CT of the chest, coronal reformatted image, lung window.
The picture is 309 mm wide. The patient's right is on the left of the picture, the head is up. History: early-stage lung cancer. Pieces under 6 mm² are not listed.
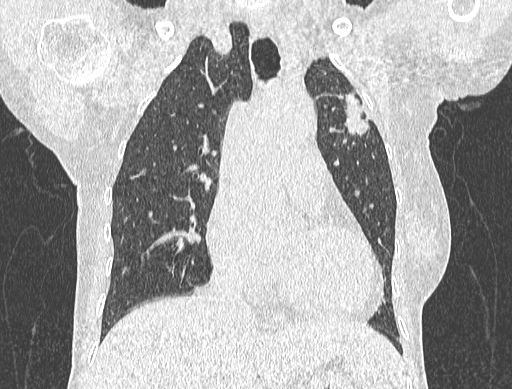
Solid nodule within the left lung, about 28 by 17 mm in this plane. This is the known early-stage lung cancer.